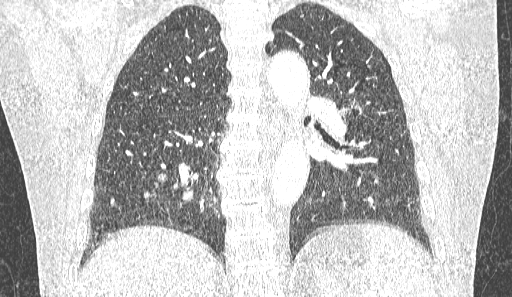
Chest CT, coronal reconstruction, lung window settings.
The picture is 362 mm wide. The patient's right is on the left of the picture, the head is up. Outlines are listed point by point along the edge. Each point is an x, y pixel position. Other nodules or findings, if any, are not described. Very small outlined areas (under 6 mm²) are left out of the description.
A nodule is seen in the mid left lung; it measures about 18 x 13 mm here. Its edge follows (348, 99) (354, 99) (356, 103) (361, 103) (363, 109) (362, 116) (359, 116) (358, 113) (354, 112) (351, 108) (348, 109) (347, 115) (341, 114) (340, 109) (345, 105) (345, 103) (346, 105) (348, 104). Concerning for primary lung cancer.